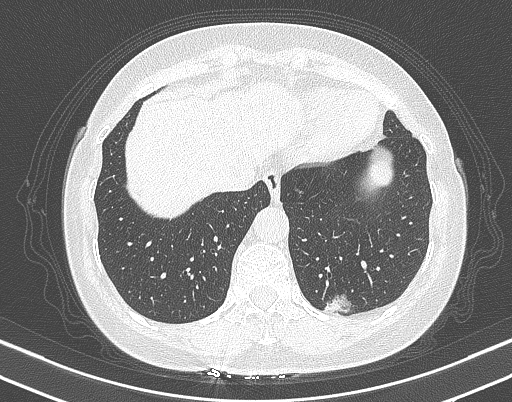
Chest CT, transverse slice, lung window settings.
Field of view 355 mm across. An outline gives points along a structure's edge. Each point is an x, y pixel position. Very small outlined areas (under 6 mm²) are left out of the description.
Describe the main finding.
Nodule in the lower left lung, posteriorly, about 1.9 x 1.4 cm in this plane. Primary lung cancer should be considered.
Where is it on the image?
Its outline runs through 343,294 346,295 348,300 352,304 351,312 346,313 336,309 332,311 326,309 326,306 330,300 332,300 334,297.